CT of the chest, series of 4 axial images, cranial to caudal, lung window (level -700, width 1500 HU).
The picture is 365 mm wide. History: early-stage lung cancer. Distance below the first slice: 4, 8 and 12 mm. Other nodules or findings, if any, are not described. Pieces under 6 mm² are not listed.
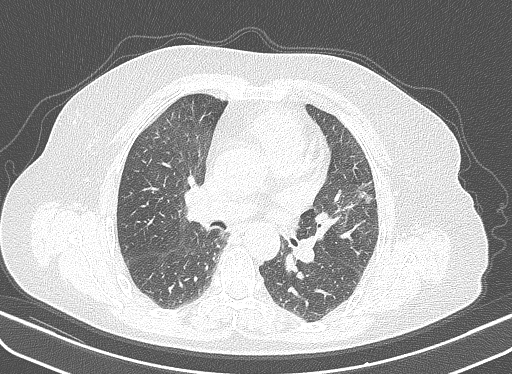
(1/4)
A nodule is seen within the mid left lung, with aerated lung around it; it measures about 1.6 x 1.2 cm here. The tumor is larger on the slices below.
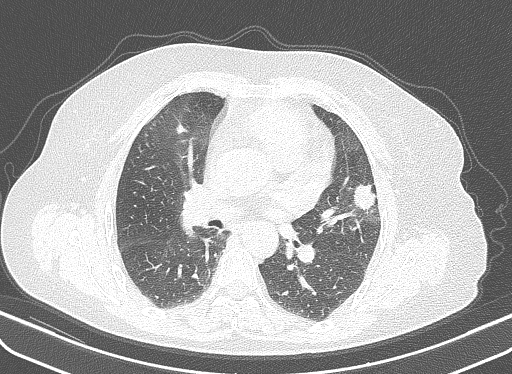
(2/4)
Nodule in the mid left lung, about 22 by 15 mm in this plane.
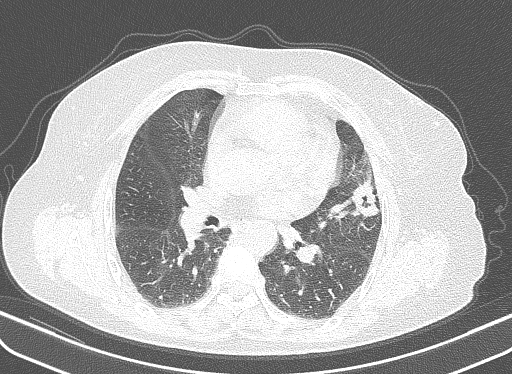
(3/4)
The nodule measures about 23 by 18 mm here.
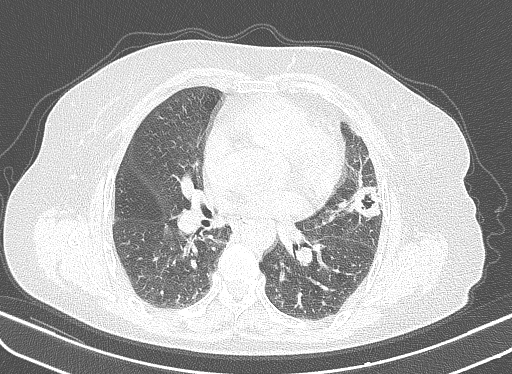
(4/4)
The nodule measures about 2.5 x 2.2 cm here.
IMPRESSION: Nodule measuring 25 x 22 mm on its widest slice and 24 mm from top to bottom, volume about 5.3 mL. In keeping with the known early-stage lung cancer.